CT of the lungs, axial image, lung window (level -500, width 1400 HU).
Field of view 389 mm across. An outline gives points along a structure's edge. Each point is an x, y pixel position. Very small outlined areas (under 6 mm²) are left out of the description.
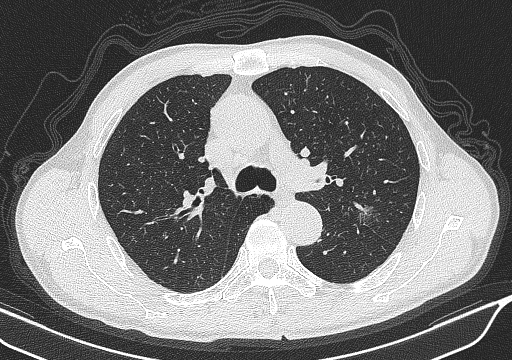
FINDINGS: There is a lesion within the left lung, with aerated lung around it, measuring about 23 by 15 mm on this slice. Its edge follows (363, 206) (367, 208) (371, 207) (374, 211) (379, 210) (381, 212) (380, 215) (383, 223) (380, 225) (376, 218) (374, 219) (376, 221) (374, 225) (370, 221) (368, 224) (362, 224) (358, 222) (356, 220) (355, 214) (358, 211) (358, 209).
Impression: Concerning for primary lung cancer.